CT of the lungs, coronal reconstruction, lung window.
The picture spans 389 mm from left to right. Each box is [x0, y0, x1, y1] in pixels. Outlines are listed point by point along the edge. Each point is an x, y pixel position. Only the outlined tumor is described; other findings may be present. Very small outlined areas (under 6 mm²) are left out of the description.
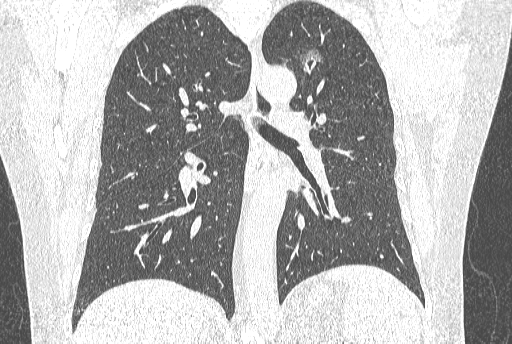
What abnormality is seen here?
Two separate areas of tumor are outlined on this plane. The tumor lies in the upper left lung, surrounded by aerated lung. Part 1 measures about 2.4 x 1.9 cm. Part 2 measures about 5 by 3 mm. Concerning for primary lung cancer.
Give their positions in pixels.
Part 1. Its outline runs through 311,47 313,49 316,49 317,51 320,51 324,59 324,62 317,66 313,70 312,77 308,78 306,74 306,67 302,66 301,57 305,51 308,51. Part 2. Its bounding box is [316, 71, 319, 77].